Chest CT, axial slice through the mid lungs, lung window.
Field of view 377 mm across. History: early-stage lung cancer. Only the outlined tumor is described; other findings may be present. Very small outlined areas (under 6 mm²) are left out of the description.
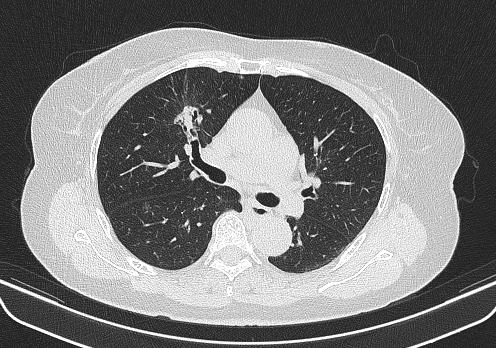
{"findings": "Solid nodule within the mid right lung, toward the front, about 24 by 22 mm in this plane.", "impression": "This is the known early-stage lung cancer."}